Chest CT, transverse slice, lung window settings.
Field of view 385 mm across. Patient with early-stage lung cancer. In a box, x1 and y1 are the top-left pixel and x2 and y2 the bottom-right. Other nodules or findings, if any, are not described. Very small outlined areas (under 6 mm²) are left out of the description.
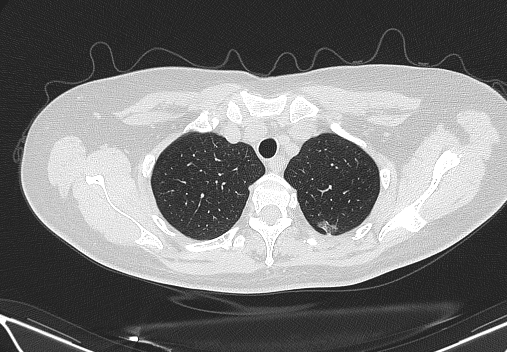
FINDINGS: A nodule is seen within the upper left lung, toward the back; it measures about 17 by 11 mm here. Position: x1=318 y1=220 x2=339 y2=234.
Conclusion: This is the known early-stage lung cancer.